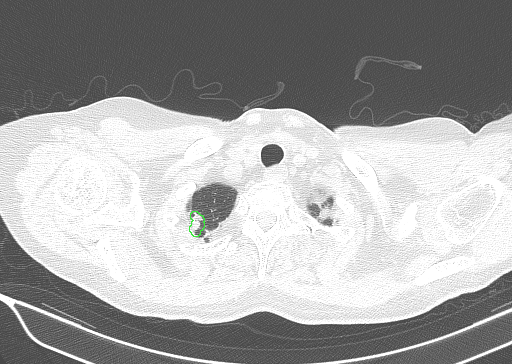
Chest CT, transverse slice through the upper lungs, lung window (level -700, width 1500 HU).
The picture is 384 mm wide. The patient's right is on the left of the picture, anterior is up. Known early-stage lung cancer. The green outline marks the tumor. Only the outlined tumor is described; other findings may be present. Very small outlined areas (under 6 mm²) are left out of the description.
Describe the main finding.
A lesion is seen in the upper right lung; it measures about 18 x 12 mm here. The tumor is larger on the slices below.